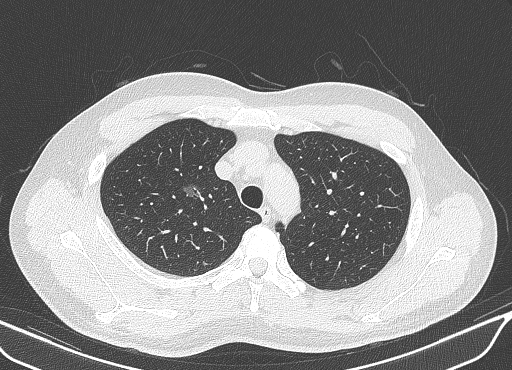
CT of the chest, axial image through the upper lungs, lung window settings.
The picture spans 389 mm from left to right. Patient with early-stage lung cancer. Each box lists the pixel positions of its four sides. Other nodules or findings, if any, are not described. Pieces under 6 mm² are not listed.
Findings: This slice shows a pure ground-glass nodule within the upper right lung, with aerated lung around it, about 14 by 12 mm. Position: left=184, top=185, right=200, bottom=201.
IMPRESSION: In keeping with the known early-stage lung cancer.